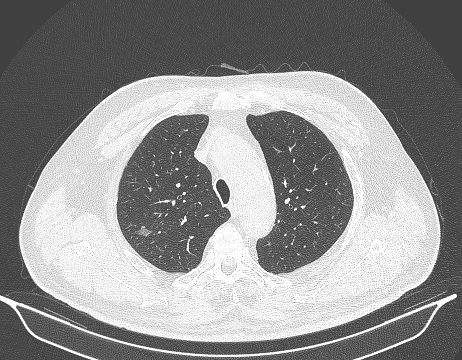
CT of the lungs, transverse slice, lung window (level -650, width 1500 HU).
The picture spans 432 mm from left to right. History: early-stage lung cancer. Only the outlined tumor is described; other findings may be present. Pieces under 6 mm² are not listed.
On this image: Nodule within the upper right lung, with aerated lung around it, posteriorly, about 19 by 12 mm in this plane.
Summary: This is the known early-stage lung cancer.